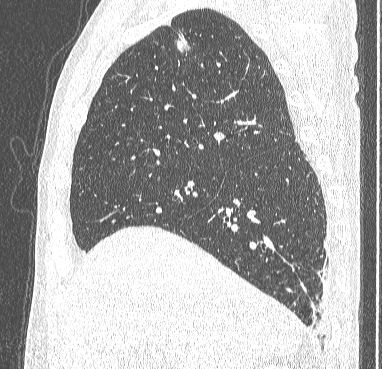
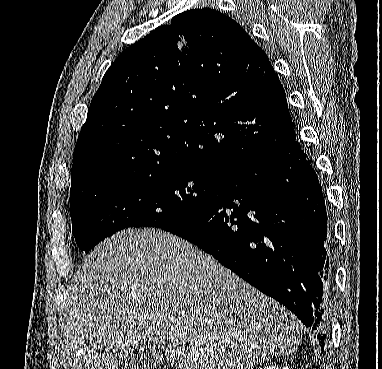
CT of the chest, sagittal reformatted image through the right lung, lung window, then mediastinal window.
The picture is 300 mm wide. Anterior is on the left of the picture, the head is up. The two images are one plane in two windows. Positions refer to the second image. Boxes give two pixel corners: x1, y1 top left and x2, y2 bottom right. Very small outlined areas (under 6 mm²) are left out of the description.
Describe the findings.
Lesion in the upper right lung, surrounded by aerated lung, about 18 x 12 mm in this plane. Concerning for primary lung cancer.
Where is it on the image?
Position: x1=174 y1=32 x2=190 y2=51.